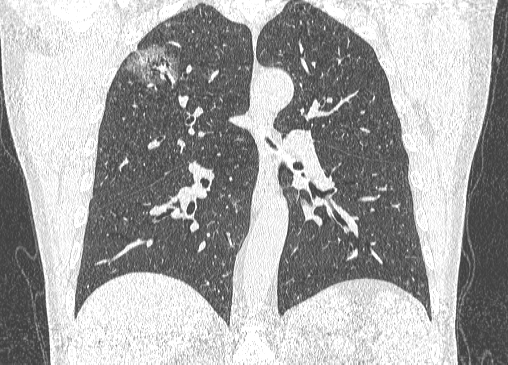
Chest CT, coronal reconstruction, lung window.
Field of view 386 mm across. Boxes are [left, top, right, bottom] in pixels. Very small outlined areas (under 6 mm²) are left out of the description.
Findings: Mass in the upper right lung, surrounded by aerated lung, about 44 x 39 mm in this plane. Location on the image: [125, 41, 180, 87].
Conclusion: Concerning for primary lung cancer.